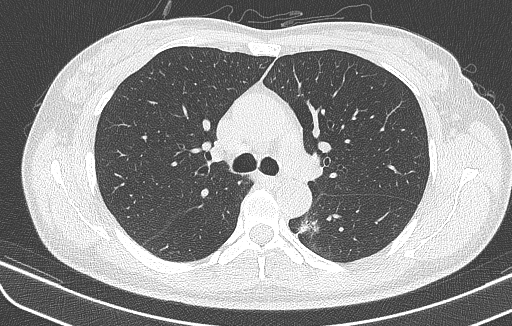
CT of the lungs, axial slice, lung window (level -600, width 1500 HU).
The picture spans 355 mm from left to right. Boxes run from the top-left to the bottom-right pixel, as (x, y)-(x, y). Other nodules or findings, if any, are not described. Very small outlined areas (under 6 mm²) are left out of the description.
There is a nodule within the left lung, toward the back, measuring about 1.5 x 1.0 cm on this slice. Its bounding box is (298, 220)-(318, 232). Primary lung cancer should be considered.